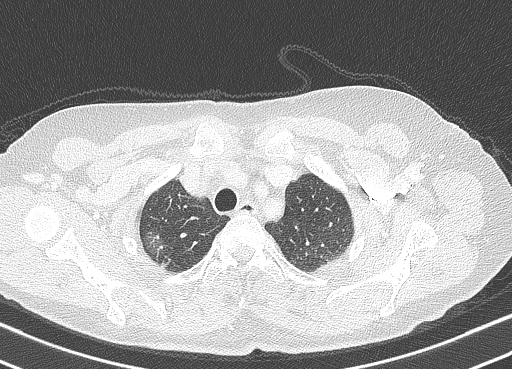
Thoracic CT, 5 axial slices from top to bottom, lung window settings.
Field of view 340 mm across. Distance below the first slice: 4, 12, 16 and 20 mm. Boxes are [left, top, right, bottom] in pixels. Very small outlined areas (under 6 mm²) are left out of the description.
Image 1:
This slice shows a lesion within the upper right lung, with aerated lung around it, about 13 by 5 mm. This slice lies near the upper end of the tumor. It lies within [153, 230, 159, 249].
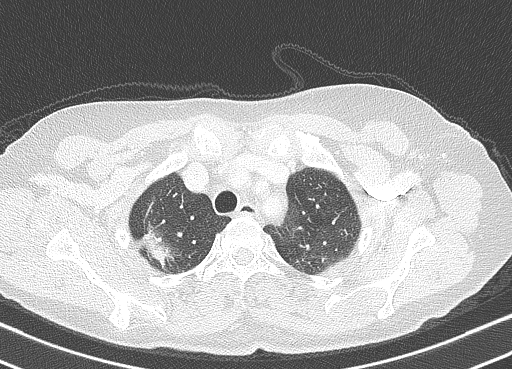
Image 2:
It measures about 2.7 x 1.6 cm on this slice.
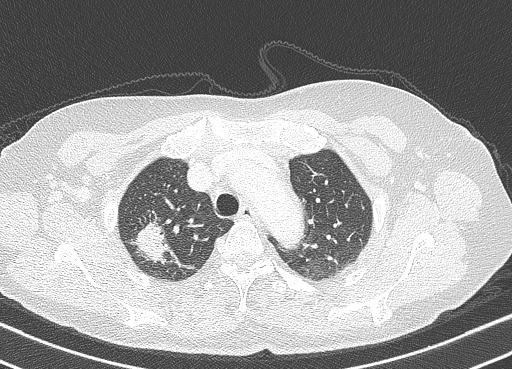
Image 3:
The solid mass measures about 35 x 24 mm here.
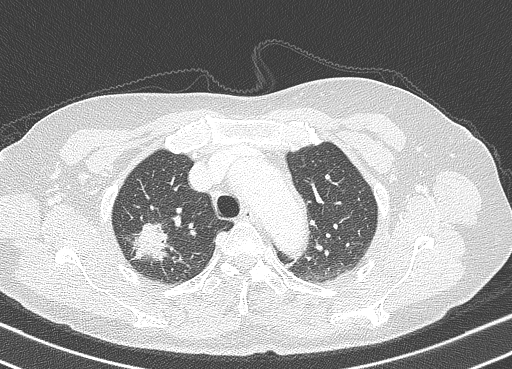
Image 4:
It measures about 2.9 x 2.4 cm on this slice.
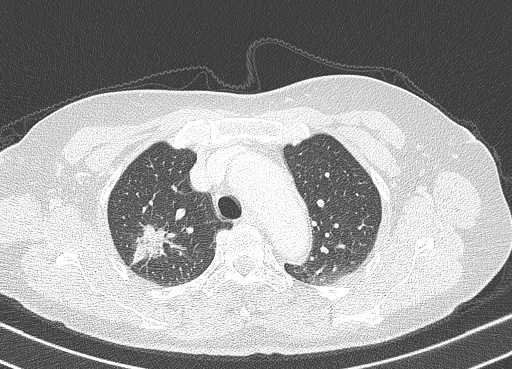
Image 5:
The solid mass measures about 3.3 x 2.2 cm here.
IMPRESSION: Solid mass measuring 35 x 24 mm on its widest slice and 31 mm from top to bottom, volume about 10 mL. Primary lung cancer should be considered.